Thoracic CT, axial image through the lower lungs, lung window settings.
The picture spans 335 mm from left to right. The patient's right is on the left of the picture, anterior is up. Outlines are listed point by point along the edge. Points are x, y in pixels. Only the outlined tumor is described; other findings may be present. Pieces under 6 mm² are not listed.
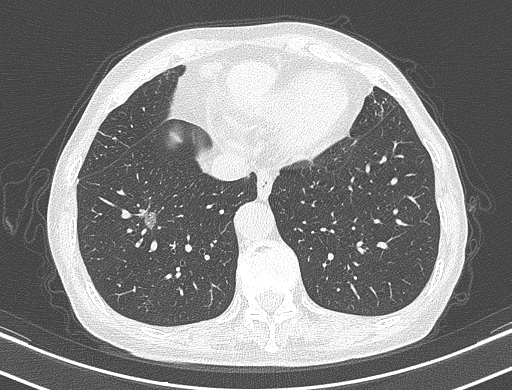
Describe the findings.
This slice shows a nodule within the lower right lung, with aerated lung around it, about 18 by 12 mm. Primary lung cancer should be considered.
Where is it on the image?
Its edge follows (144, 201) (150, 202) (152, 204) (152, 207) (148, 211) (154, 212) (155, 216) (157, 217) (157, 224) (152, 227) (148, 227) (146, 224) (144, 224) (144, 220) (140, 219) (139, 216) (141, 207) (146, 206) (144, 204).